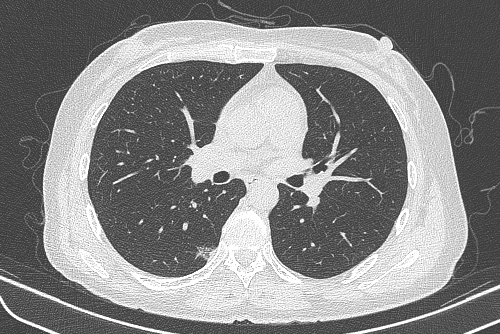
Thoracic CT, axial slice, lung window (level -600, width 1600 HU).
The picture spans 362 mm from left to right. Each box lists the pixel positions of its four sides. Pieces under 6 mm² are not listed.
Description: There is a nodule in the mid right lung, posteriorly, measuring about 1.3 x 1.2 cm on this slice. Location on the image: left=196, top=245, right=211, bottom=258.
Summary: Concerning for primary lung cancer.